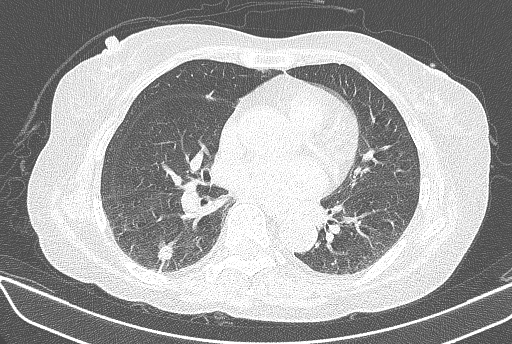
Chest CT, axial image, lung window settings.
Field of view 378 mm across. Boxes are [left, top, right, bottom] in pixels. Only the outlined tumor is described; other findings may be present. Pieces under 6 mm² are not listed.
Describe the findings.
This slice shows a solid nodule within the right lung, with aerated lung around it, toward the back, about 1.3 x 1.2 cm. Concerning for primary lung cancer.
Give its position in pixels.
Position: [157, 245, 172, 261].